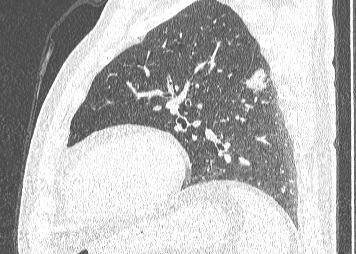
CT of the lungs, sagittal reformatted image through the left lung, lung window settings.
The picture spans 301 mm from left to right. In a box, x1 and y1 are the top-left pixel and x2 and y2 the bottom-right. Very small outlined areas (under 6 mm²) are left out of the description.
- Findings: Solid nodule within the left lung, with aerated lung around it, posteriorly, about 22 x 21 mm in this plane.
- Position: Its bounding box is x1=245 y1=67 x2=269 y2=90.
- Impression: Primary lung cancer should be considered.